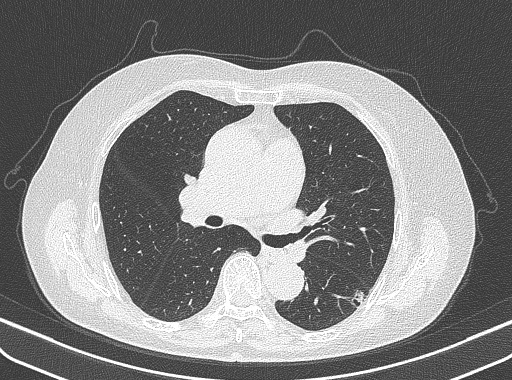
Thoracic CT, axial image through the mid lungs, lung window settings.
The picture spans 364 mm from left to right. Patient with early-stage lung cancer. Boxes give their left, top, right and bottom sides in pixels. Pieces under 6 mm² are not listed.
{"findings": "Nodule within the mid left lung, toward the back, about 15 x 12 mm in this plane.", "position": "left=351, top=289, right=365, bottom=308.", "impression": "This is the known early-stage lung cancer."}